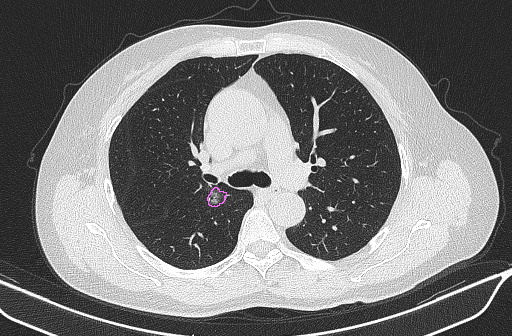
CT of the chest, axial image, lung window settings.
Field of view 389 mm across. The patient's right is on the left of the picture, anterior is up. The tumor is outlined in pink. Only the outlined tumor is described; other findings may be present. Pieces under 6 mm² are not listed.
Nodule within the right lung, about 15 by 12 mm in this plane. Primary lung cancer should be considered.